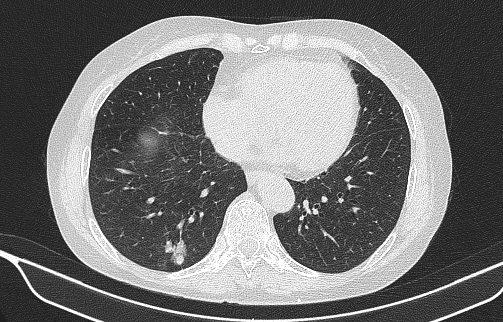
Chest CT, axial slice, lung window settings.
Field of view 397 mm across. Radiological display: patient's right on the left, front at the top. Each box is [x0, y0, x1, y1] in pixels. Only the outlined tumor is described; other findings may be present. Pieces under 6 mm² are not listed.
FINDINGS: A nodule is seen within the lower right lung, with aerated lung around it, posteriorly; it measures about 21 by 18 mm here. It lies within [164, 240, 185, 264].
Summary: Primary lung cancer should be considered.